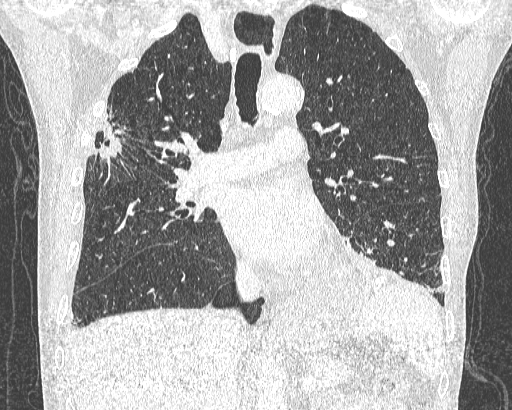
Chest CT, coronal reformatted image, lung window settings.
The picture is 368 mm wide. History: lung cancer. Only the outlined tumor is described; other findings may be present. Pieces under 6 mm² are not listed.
On this image: A mass is seen within the mid right lung; it measures about 35 x 22 mm here.
Conclusion: In keeping with the known lung cancer.